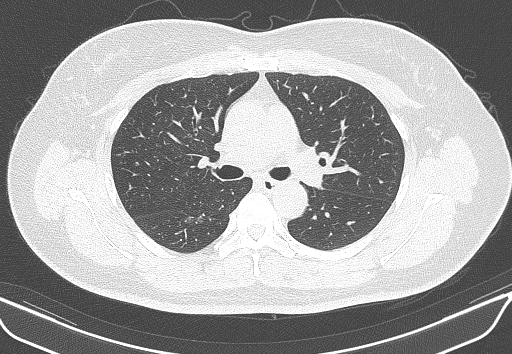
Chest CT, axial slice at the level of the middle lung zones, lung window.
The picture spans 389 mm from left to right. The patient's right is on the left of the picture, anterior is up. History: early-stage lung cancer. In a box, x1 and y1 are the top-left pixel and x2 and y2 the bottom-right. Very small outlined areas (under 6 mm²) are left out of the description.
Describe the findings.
This slice shows a nodule in the mid right lung, surrounded by aerated lung, toward the back, about 1.6 x 1.1 cm. The tumor is larger on the slices below.
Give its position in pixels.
Position: x1=185 y1=212 x2=205 y2=224.